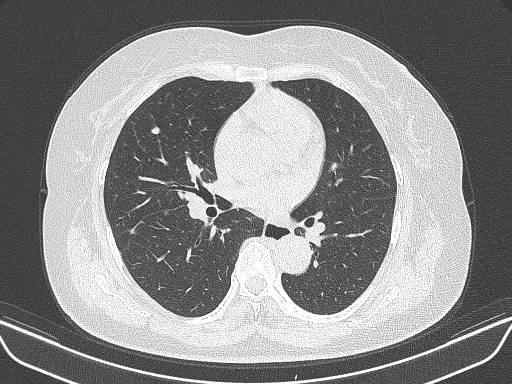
Thoracic CT, transverse slice through the mid lungs, lung window (level -600, width 1500 HU).
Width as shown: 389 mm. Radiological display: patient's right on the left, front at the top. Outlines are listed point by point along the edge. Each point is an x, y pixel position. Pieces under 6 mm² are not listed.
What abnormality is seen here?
Nodule in the mid right lung, surrounded by aerated lung, about 11 by 6 mm in this plane. The tumor is larger on the slices below.
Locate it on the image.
Its outline runs through 132,226 136,231 140,232 136,234 129,232 127,229.